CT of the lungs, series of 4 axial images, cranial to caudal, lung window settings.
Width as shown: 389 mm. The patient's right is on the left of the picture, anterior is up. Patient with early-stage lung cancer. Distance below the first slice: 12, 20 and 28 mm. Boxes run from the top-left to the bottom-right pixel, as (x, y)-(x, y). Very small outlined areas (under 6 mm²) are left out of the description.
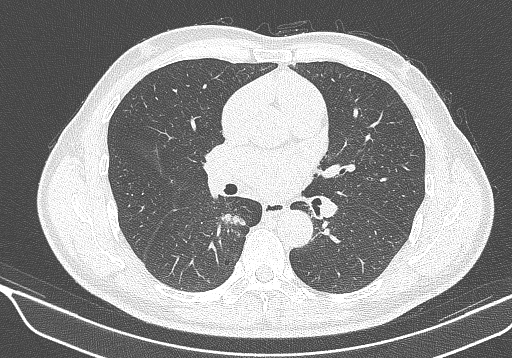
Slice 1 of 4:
This slice shows a nodule in the mid right lung, about 1.9 x 1.3 cm. Location on the image: (221, 213)-(244, 227).
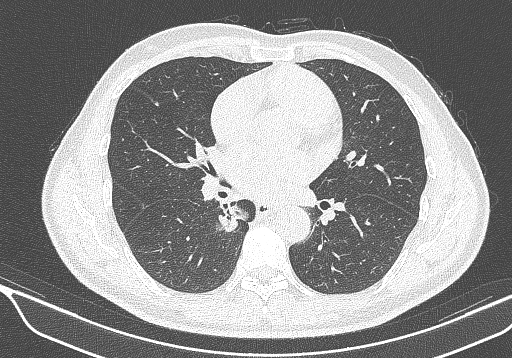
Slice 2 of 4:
There is a nodule in the right lung, measuring about 27 by 18 mm on this slice. It lies within (216, 206)-(248, 232).
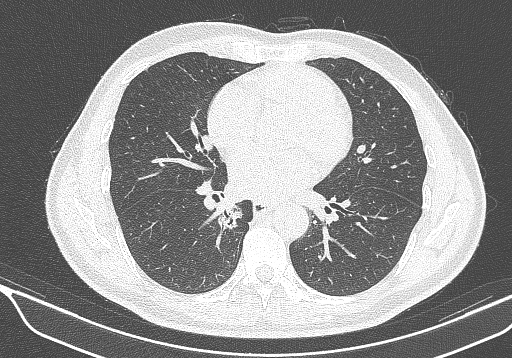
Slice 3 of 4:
The nodule measures about 24 x 17 mm here. It lies within (218, 205)-(241, 232).
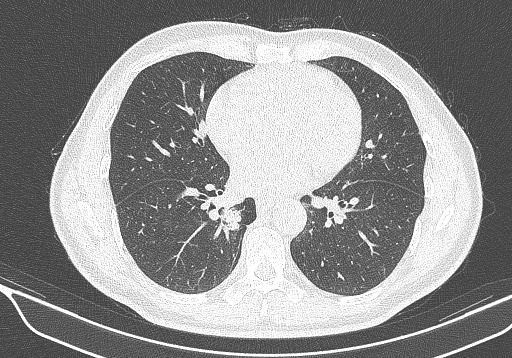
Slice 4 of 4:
Nodule in the lower right lung, about 2.2 x 1.9 cm in this plane. Position: (218, 206)-(241, 231).
Impression: The nodule measures 27 by 18 mm at its widest and spans 38 mm craniocaudally. In keeping with the known early-stage lung cancer.